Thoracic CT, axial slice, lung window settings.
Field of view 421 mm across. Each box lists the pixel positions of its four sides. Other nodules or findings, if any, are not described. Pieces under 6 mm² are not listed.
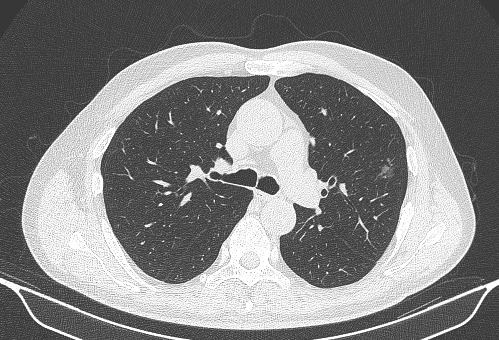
On this image: Nodule in the left lung, surrounded by aerated lung, about 12 by 12 mm in this plane. Location on the image: left=379, top=165, right=392, bottom=178.
Conclusion: Suspicious for primary lung cancer.